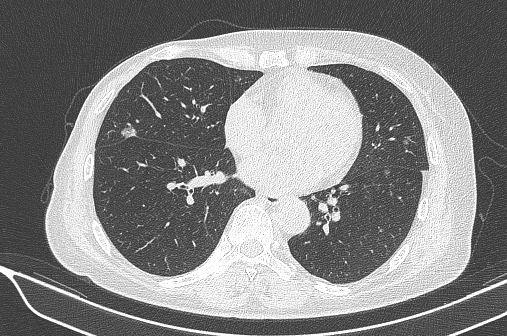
Thoracic CT, transverse slice, lung window (level -600, width 1500 HU).
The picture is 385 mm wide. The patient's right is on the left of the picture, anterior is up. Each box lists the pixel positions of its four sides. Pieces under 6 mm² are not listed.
{"findings": "Nodule within the right lung, with aerated lung around it, about 14 x 12 mm in this plane.", "position": "left=121, top=126, right=138, bottom=139.", "impression": "Suspicious for primary lung cancer."}